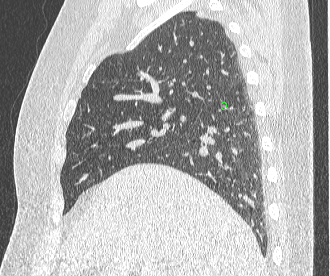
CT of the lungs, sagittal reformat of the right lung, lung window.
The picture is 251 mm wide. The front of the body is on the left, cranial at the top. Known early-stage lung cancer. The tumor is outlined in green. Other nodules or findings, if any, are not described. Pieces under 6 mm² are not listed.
On this image: There is a nodule within the mid right lung, with aerated lung around it, toward the back, measuring about 5 x 4 mm on this plane. Only the margin of the tumor lies in this plane.